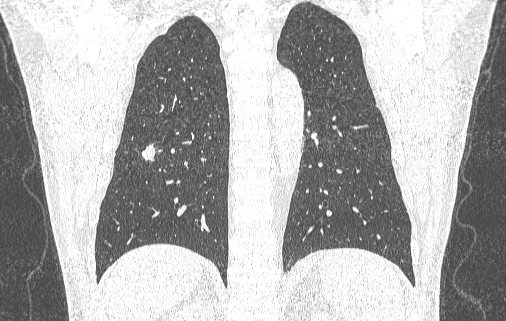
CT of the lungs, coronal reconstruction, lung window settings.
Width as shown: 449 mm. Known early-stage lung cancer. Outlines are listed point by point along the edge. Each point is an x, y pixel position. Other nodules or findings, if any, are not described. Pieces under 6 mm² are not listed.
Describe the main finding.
A solid nodule is seen within the mid right lung, with aerated lung around it; it measures about 18 x 17 mm here. In keeping with the known early-stage lung cancer.
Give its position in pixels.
Outline: (146, 145) (152, 145) (154, 147) (154, 149) (158, 151) (154, 158) (154, 161) (152, 163) (148, 159) (145, 159) (141, 157) (142, 151).